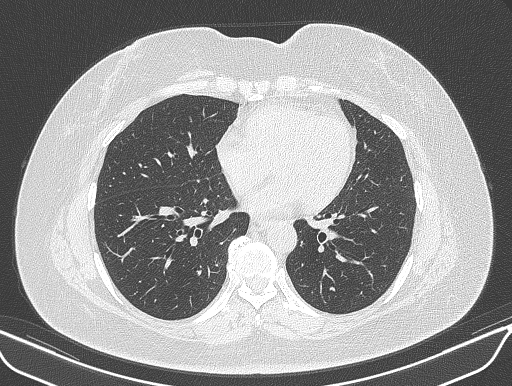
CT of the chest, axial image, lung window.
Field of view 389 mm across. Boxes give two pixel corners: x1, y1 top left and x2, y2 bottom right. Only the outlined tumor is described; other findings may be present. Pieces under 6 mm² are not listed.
Description: This slice shows a nodule within the right lung, toward the back, about 10 by 8 mm. This slice lies near the lower end of the tumor. It lies within x1=213 y1=257 x2=222 y2=269.